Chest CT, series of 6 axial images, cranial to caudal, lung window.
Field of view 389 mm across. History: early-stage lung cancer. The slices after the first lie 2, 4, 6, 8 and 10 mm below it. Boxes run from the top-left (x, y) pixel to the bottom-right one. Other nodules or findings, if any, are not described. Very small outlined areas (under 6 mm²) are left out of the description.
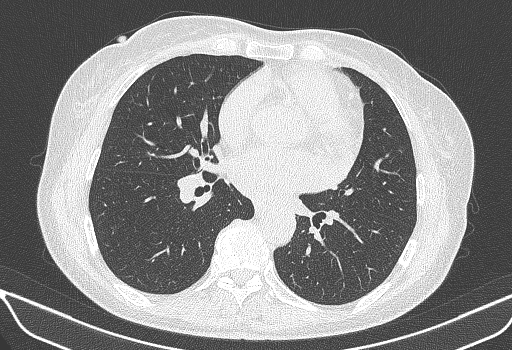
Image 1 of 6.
A nodule is seen in the mid right lung, surrounded by aerated lung; it measures about 8 x 5 mm here. This slice lies near the upper end of the tumor. Location on the image: (146, 152) to (152, 161).
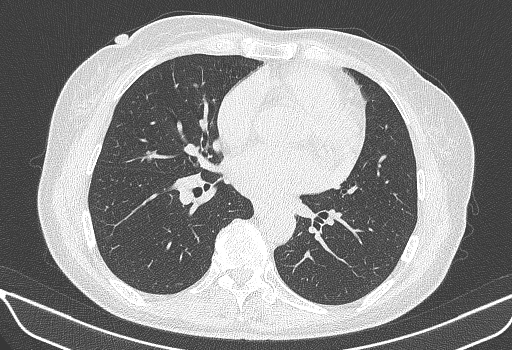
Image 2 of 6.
The nodule measures about 10 x 8 mm here. Position: (145, 151) to (155, 162).
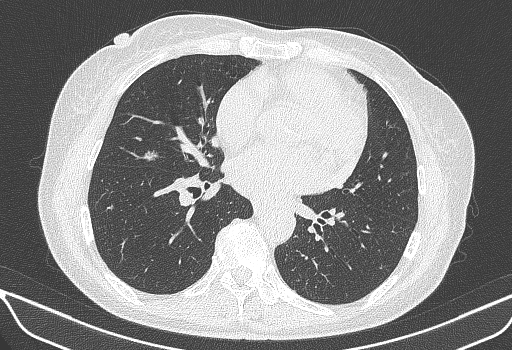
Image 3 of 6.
Nodule within the right lung, with aerated lung around it, about 11 x 9 mm in this plane. Its bounding box is (145, 150) to (158, 161).
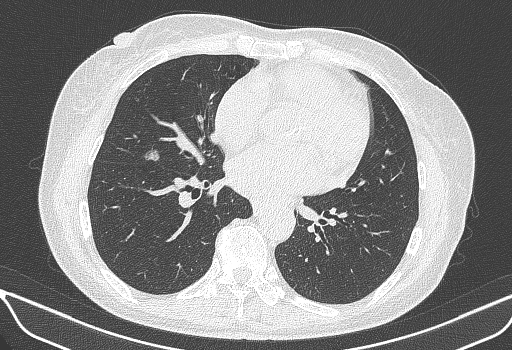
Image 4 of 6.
The nodule measures about 1.2 x 1.1 cm here. Location on the image: (145, 149) to (159, 160).
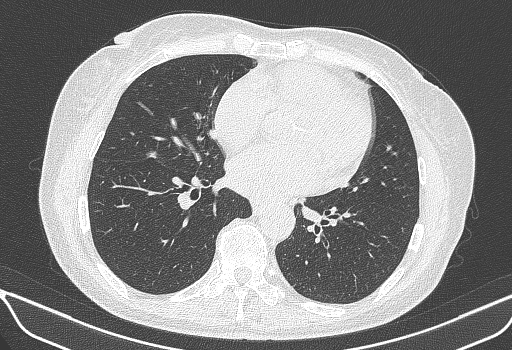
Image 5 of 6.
The nodule measures about 12 x 9 mm here. Position: (146, 150) to (159, 160).
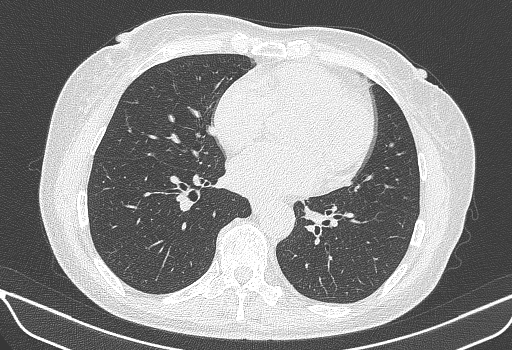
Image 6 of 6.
At this level it is about 7 x 5 mm. The tumor is larger on the slices above. Its bounding box is (147, 151) to (154, 157).
IMPRESSION: The nodule measures 12 by 11 mm at its widest and spans 12 mm craniocaudally. This is the known early-stage lung cancer.